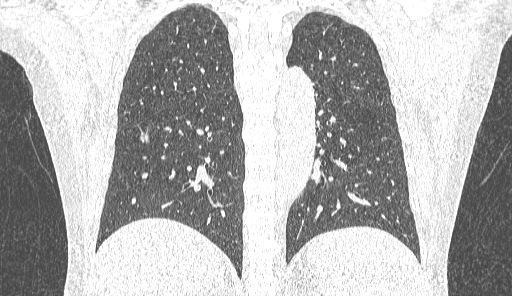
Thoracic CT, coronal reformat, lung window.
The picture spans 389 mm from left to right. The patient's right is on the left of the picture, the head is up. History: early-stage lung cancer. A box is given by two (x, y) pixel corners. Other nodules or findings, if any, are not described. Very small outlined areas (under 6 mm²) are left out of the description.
There is a nodule in the mid right lung, surrounded by aerated lung, measuring about 10 by 8 mm on this plane. This plane passes near the tumor's edge. Location on the image: (141, 134)-(150, 144).